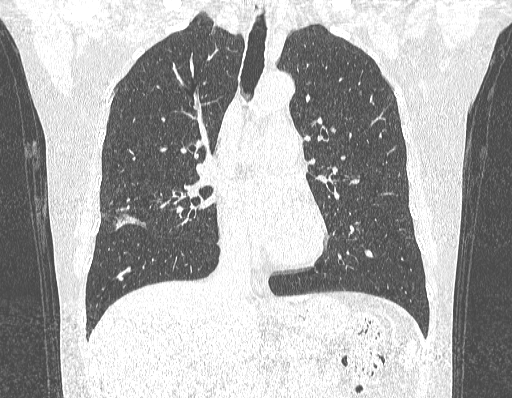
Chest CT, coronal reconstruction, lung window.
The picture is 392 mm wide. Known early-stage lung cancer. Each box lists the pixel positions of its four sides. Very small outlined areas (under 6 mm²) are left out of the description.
FINDINGS: This plane shows a nodule within the lower right lung, with aerated lung around it, about 24 x 15 mm. It lies within left=116, top=213, right=145, bottom=228.
Impression: In keeping with the known early-stage lung cancer.